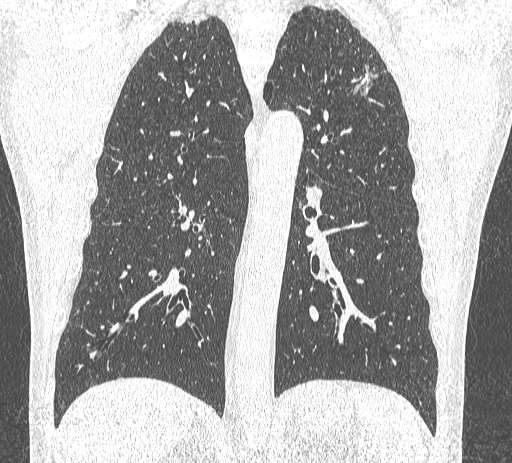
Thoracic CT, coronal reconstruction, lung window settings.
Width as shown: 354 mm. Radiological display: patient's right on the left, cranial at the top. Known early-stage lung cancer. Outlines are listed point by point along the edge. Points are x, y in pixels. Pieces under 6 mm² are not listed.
Nodule within the upper left lung, with aerated lung around it, about 24 by 14 mm in this plane. Outline: 365,64 368,64 370,68 375,72 376,79 369,85 368,96 359,96 357,93 354,92 354,85 357,83 360,68 362,68. In keeping with the known early-stage lung cancer.